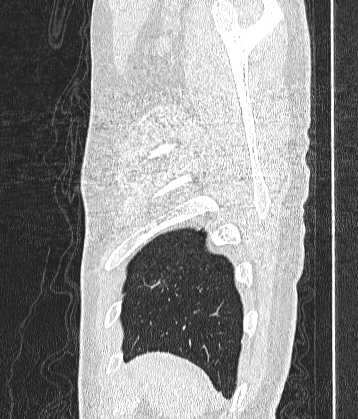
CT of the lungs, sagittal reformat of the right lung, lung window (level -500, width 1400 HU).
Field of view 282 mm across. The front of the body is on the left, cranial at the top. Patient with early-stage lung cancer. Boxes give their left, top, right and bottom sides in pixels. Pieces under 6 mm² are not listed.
Nodule in the lower right lung, surrounded by aerated lung, about 14 by 9 mm in this plane. This plane passes near the tumor's edge. Location on the image: left=148, top=281, right=165, bottom=291.